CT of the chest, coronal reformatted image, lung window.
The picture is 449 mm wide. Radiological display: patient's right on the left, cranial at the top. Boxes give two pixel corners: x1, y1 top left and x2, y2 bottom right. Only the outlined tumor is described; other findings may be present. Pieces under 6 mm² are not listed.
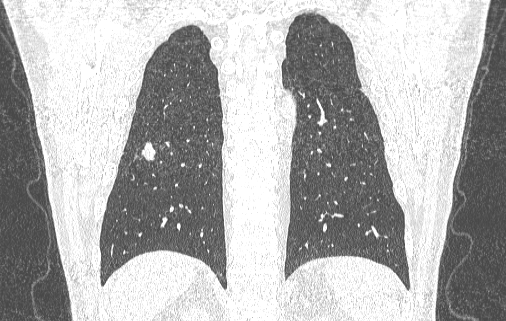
FINDINGS: There is a solid nodule within the mid right lung, with aerated lung around it, measuring about 19 by 15 mm on this plane. Position: x1=140 y1=143 x2=156 y2=163.
Summary: Primary lung cancer should be considered.